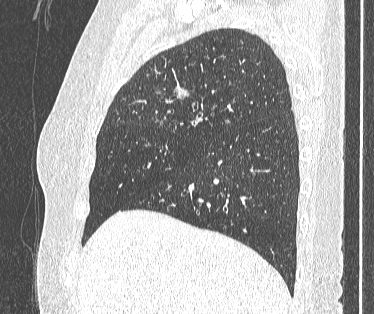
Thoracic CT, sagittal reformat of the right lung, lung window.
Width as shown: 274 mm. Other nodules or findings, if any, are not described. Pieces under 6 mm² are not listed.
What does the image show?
This plane shows a nodule in the right lung, surrounded by aerated lung, about 16 x 13 mm. Suspicious for primary lung cancer.